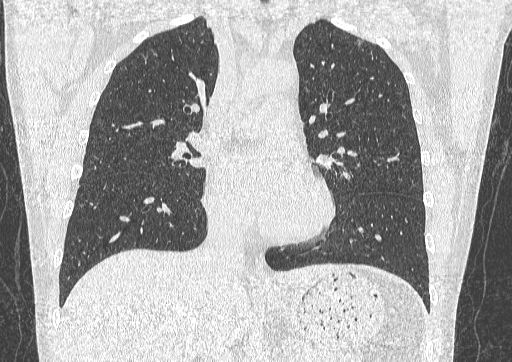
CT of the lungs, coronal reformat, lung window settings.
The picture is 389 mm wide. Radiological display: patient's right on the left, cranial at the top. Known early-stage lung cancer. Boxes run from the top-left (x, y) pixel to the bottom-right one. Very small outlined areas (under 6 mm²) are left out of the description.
{"findings": "The outlined tumor is cut in two separate parts on this plane. The tumor lies in the upper left lung. Part 1 measures about 12 x 6 mm. Part 2 measures about 8 by 2 mm.", "position": "Part 1. Its bounding box is (358, 38) to (364, 52). Part 2. Position: (355, 38) to (356, 48).", "impression": "This is the known early-stage lung cancer."}